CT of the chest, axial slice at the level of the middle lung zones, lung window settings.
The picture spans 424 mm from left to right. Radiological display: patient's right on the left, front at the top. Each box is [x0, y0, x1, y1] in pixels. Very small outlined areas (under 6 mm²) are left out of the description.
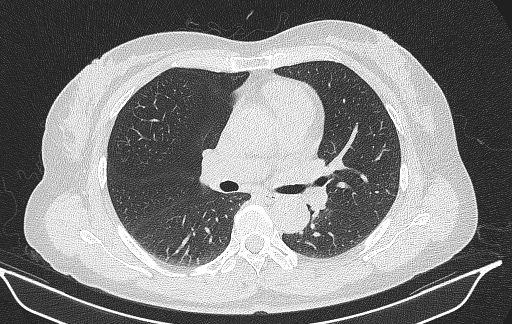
FINDINGS: Nodule within the mid left lung, with aerated lung around it, about 8 by 5 mm in this plane. This slice lies near the lower end of the tumor. It lies within [381, 190, 389, 195].